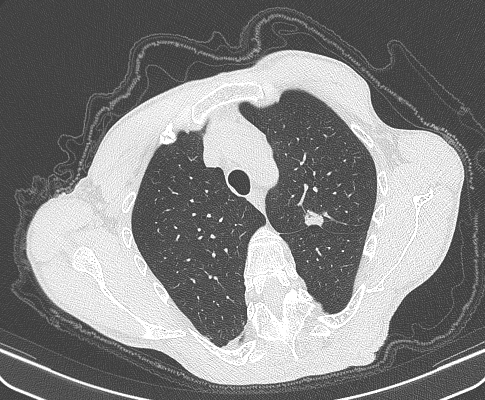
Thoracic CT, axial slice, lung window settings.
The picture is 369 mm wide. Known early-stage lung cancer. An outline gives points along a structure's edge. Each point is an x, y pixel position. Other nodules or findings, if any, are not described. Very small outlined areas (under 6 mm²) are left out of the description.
This slice shows a nodule in the upper left lung, surrounded by aerated lung, about 17 by 14 mm. Outline: 310,211 316,212 318,214 319,213 323,214 323,221 320,226 312,225 306,227 304,225 305,217 307,213. In keeping with the known early-stage lung cancer.